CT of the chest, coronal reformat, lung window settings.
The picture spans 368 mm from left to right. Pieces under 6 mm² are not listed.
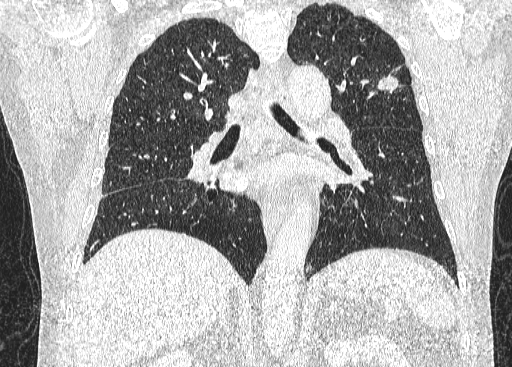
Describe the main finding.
Solid nodule in the left lung, surrounded by aerated lung, about 1.7 x 1.3 cm in this plane. Concerning for primary lung cancer.